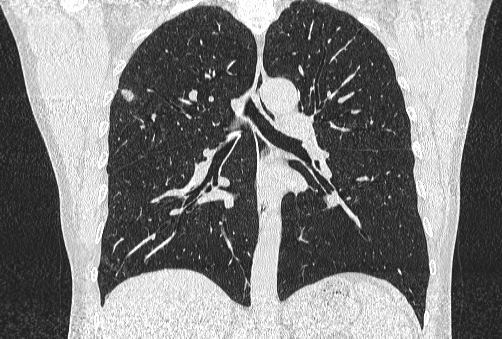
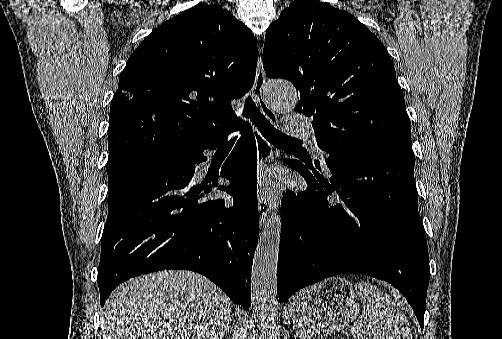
Chest CT, coronal reformatted image, lung window, then mediastinal window.
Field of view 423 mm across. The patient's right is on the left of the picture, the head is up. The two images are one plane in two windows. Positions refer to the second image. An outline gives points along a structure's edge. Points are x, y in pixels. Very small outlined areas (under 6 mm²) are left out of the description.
This plane shows a solid nodule in the right lung, surrounded by aerated lung, about 15 x 11 mm. Its outline runs through (124, 86) (125, 86) (126, 89) (131, 88) (131, 92) (134, 95) (134, 100) (128, 101) (123, 98) (122, 90) (124, 89). Primary lung cancer should be considered.